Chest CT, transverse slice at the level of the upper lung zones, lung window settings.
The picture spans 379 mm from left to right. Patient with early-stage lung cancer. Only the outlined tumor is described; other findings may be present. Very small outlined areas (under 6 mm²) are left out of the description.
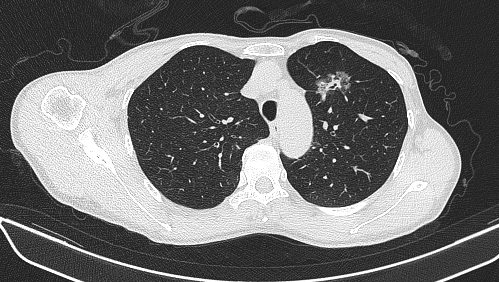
FINDINGS: A nodule is seen within the upper left lung, with aerated lung around it, anteriorly; it measures about 27 by 19 mm here.
Summary: In keeping with the known early-stage lung cancer.